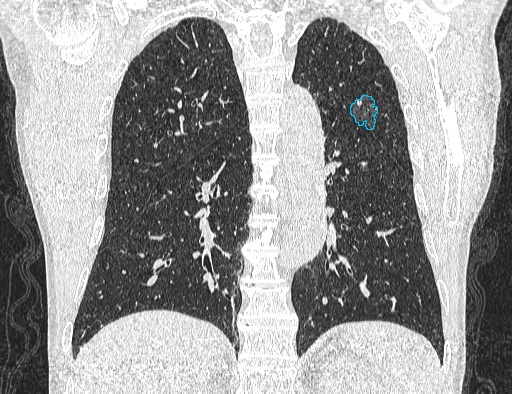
CT of the chest, coronal reformat, lung window.
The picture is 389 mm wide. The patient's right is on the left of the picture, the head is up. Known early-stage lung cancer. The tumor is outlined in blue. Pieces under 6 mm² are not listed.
On this image: There is a lesion within the left lung, with aerated lung around it, measuring about 2.6 x 2.0 cm on this plane.
Summary: This is the known early-stage lung cancer.